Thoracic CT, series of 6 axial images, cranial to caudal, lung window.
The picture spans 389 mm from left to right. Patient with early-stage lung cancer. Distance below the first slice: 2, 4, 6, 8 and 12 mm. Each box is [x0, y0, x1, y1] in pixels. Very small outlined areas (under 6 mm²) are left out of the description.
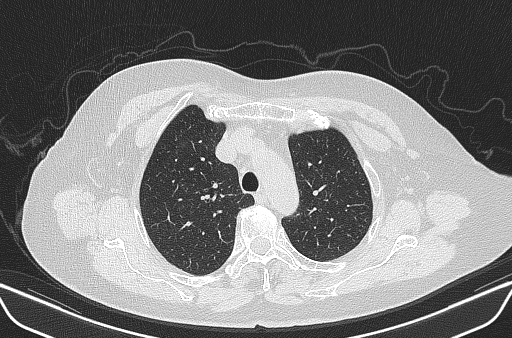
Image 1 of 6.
This slice shows a nodule in the upper right lung, surrounded by aerated lung, toward the front, about 6 by 6 mm. This slice lies near the upper end of the tumor. Position: [179, 144, 185, 149].
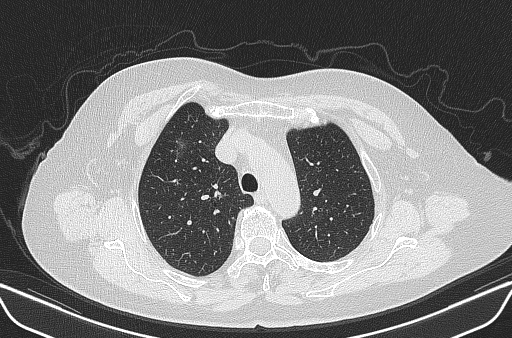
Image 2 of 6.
At this level it is about 13 by 11 mm. Its bounding box is [175, 140, 189, 153].
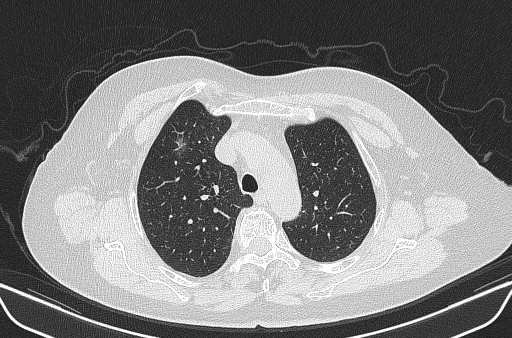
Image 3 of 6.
At this level it is about 14 by 13 mm. It lies within [174, 136, 189, 153].
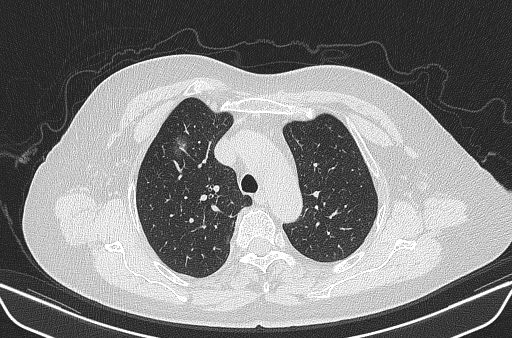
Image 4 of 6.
At this level it is about 16 x 13 mm.
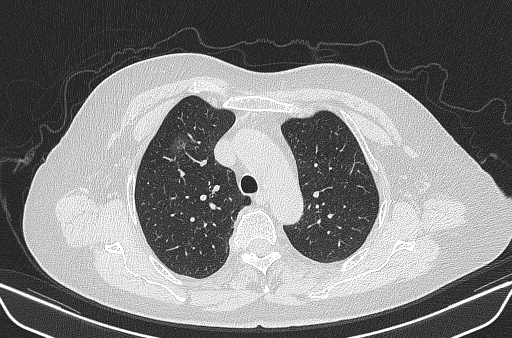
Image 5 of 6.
The nodule measures about 14 x 13 mm here. Position: [172, 136, 188, 153].
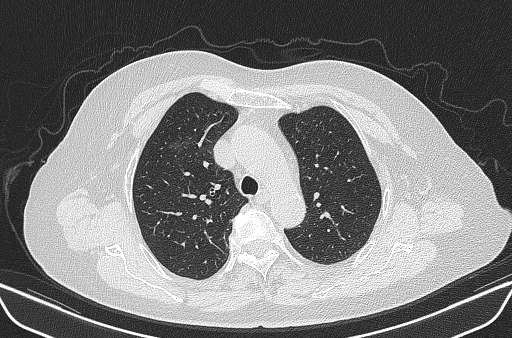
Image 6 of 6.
At this level it is about 13 x 9 mm. Location on the image: [172, 140, 187, 151].
IMPRESSION: The nodule measures 16 by 13 mm at its widest and spans 14 mm craniocaudally. In keeping with the known early-stage lung cancer.